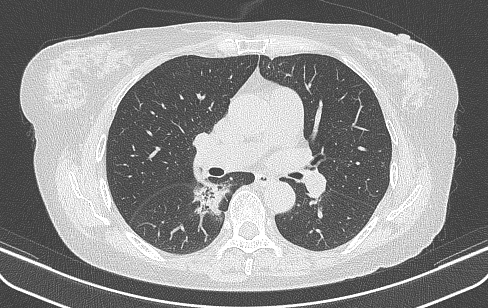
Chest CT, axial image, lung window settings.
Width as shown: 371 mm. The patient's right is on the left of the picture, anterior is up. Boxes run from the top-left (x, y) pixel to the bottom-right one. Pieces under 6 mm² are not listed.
A solid mass is seen within the mid right lung, toward the back; it measures about 30 by 26 mm here. Its bounding box is (193, 184) to (226, 217). Primary lung cancer should be considered.